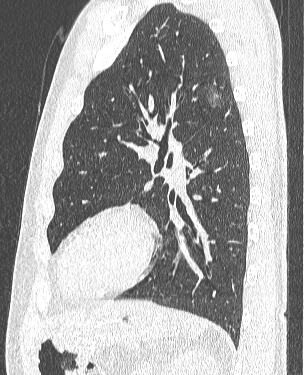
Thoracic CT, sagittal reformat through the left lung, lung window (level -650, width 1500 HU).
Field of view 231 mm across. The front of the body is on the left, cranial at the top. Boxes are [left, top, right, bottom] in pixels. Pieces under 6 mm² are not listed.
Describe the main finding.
This plane shows a pure ground-glass nodule in the left lung, surrounded by aerated lung, toward the back, about 1.7 x 1.7 cm. Suspicious for primary lung cancer.
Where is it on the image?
Location on the image: [205, 88, 225, 107].